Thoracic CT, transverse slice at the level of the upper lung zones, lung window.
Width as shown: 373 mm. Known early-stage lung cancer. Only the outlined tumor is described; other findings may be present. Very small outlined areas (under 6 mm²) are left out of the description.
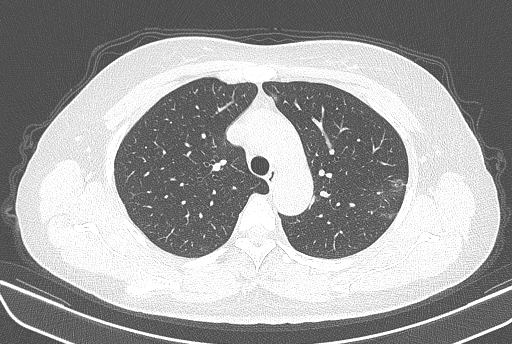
{"findings": "Mass within the upper left lung, about 31 by 20 mm in this plane.", "impression": "This is the known early-stage lung cancer."}